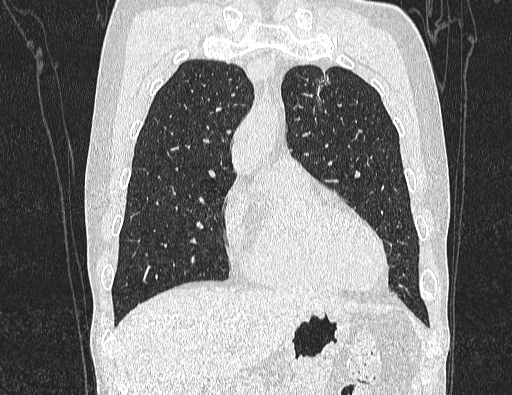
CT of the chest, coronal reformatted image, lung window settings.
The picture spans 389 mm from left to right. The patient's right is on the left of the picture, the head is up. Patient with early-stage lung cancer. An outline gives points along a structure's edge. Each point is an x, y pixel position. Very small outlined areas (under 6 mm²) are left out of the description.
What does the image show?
This plane shows a nodule within the upper left lung, with aerated lung around it, about 3.0 x 1.9 cm. In keeping with the known early-stage lung cancer.
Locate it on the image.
Outline: (326, 74) (330, 75) (331, 85) (328, 86) (320, 94) (323, 99) (323, 106) (320, 107) (320, 111) (316, 98) (317, 88) (308, 86) (308, 80) (316, 80) (319, 76) (324, 76).